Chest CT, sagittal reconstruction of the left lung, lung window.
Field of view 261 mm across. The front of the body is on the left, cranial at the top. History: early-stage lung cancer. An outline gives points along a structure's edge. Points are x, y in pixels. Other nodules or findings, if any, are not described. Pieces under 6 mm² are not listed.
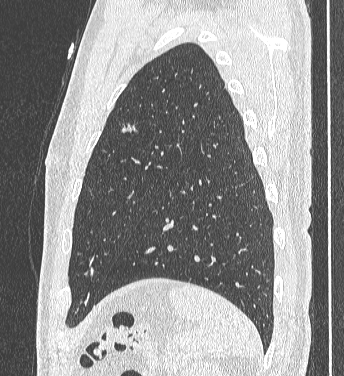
FINDINGS: There is a nodule in the mid left lung, surrounded by aerated lung, toward the front, measuring about 18 x 11 mm on this plane. Its outline runs through 123,120 126,120 130,125 135,126 137,129 137,136 132,136 128,135 125,132 124,133 121,132 120,121.
Conclusion: In keeping with the known early-stage lung cancer.